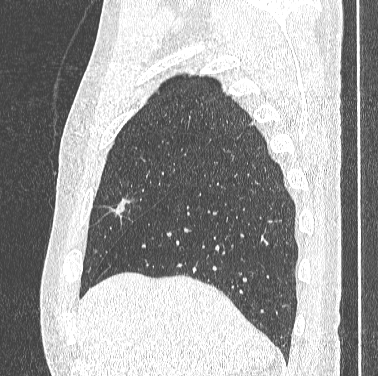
Chest CT, sagittal reformatted image of the right lung, lung window.
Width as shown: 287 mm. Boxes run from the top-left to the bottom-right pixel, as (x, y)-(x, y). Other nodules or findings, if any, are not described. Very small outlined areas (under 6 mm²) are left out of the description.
- Findings: Solid nodule in the right lung, surrounded by aerated lung, toward the front, about 1.8 x 1.2 cm in this plane.
- Position: (108, 199)-(125, 215).
- Impression: Concerning for primary lung cancer.